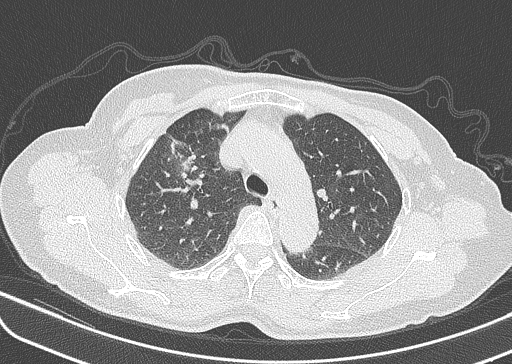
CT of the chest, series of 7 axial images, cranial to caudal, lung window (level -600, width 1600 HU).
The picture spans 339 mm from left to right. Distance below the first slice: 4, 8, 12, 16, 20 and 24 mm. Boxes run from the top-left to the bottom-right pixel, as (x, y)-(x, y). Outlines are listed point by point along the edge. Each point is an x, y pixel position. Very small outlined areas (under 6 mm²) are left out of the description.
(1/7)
There is a lesion within the upper right lung, with aerated lung around it, measuring about 12 x 7 mm on this slice. The tumor is larger on the slices below. Its bounding box is (181, 158)-(192, 174).
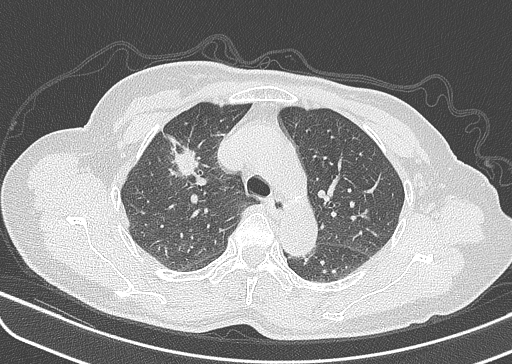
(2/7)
Solid lesion in the right lung, surrounded by aerated lung, about 20 x 17 mm in this plane. Location on the image: (174, 147)-(199, 176).
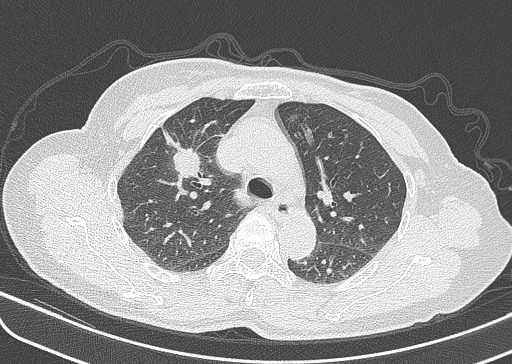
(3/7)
It measures about 23 by 20 mm on this slice. Position: (172, 146)-(200, 176).
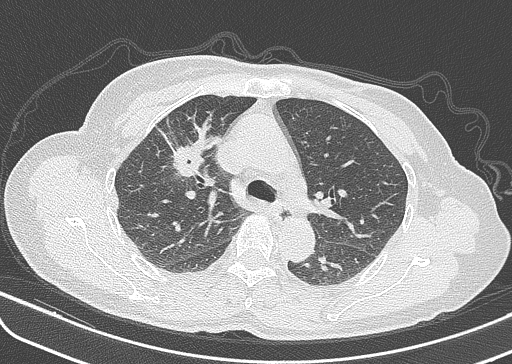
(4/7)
There is a solid mass within the right lung, measuring about 3.1 x 2.5 cm on this slice. It lies within (172, 135)-(205, 176).
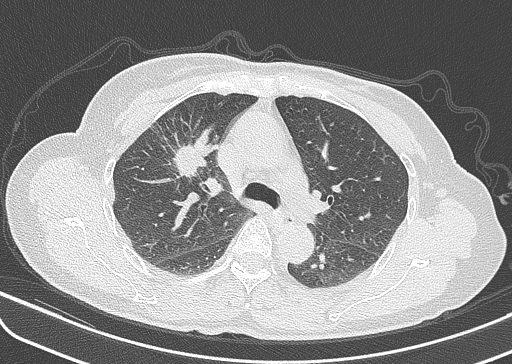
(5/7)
There is a solid mass within the right lung, with aerated lung around it, measuring about 31 by 24 mm on this slice. It lies within (175, 134)-(213, 177).
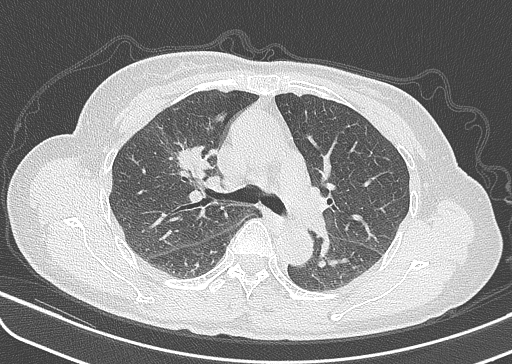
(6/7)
Solid lesion in the mid right lung, surrounded by aerated lung, about 23 by 21 mm in this plane. Its bounding box is (177, 146)-(208, 179).
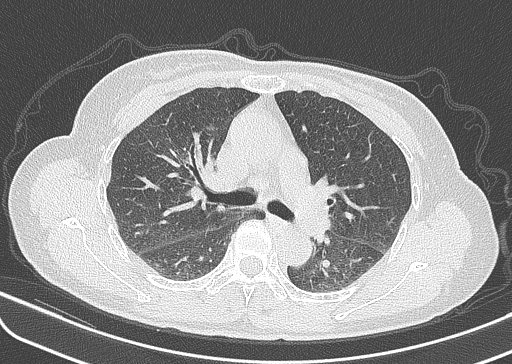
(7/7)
A lesion is seen in the mid right lung; it measures about 2.4 x 1.3 cm here. Outline: (195, 146) (199, 146) (201, 148) (200, 153) (203, 156) (203, 159) (201, 161) (204, 164) (205, 169) (205, 177) (203, 180) (200, 179) (199, 173) (195, 170) (195, 167) (191, 166) (185, 159) (185, 156) (188, 153) (192, 153) (194, 151) (193, 148).
Impression: The solid mass measures 31 by 24 mm at its widest and spans 31 mm craniocaudally. Suspicious for primary lung cancer.